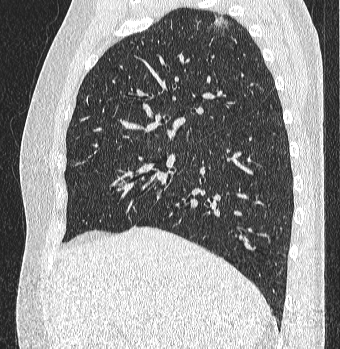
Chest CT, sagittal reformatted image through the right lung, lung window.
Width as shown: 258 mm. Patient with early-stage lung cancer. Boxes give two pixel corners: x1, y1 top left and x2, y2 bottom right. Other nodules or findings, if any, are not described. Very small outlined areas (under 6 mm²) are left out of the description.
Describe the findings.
Nodule within the upper right lung, about 2.0 x 1.8 cm in this plane. This is the known early-stage lung cancer.
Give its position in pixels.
Location on the image: x1=208 y1=13 x2=232 y2=35.